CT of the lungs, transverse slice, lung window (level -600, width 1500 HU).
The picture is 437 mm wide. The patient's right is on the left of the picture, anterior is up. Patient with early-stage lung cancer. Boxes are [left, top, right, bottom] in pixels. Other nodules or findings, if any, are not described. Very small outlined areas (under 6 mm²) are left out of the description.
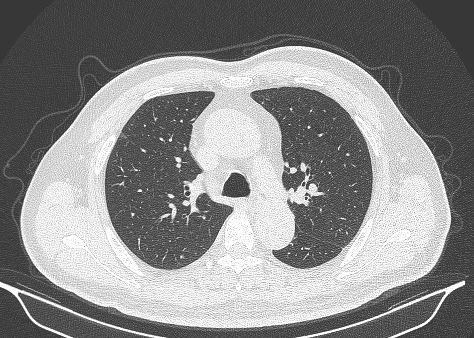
A nodule is seen in the upper right lung, surrounded by aerated lung, anteriorly; it measures about 14 x 7 mm here. This slice lies near the upper end of the tumor. It lies within [123, 129, 135, 139].